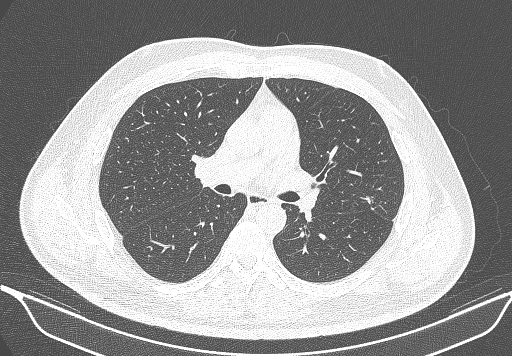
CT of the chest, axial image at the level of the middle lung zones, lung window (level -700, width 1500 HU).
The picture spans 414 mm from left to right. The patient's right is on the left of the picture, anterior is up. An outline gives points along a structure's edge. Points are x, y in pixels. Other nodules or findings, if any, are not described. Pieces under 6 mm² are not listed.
Nodule in the mid left lung, surrounded by aerated lung, about 10 x 9 mm in this plane. This slice lies near the lower end of the tumor. Outline: 369,195 371,196 373,195 376,198 375,203 372,206 368,205 367,203 366,198.